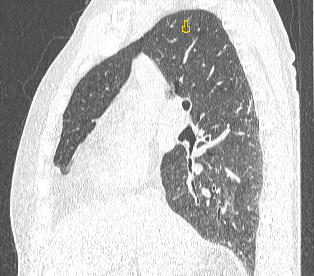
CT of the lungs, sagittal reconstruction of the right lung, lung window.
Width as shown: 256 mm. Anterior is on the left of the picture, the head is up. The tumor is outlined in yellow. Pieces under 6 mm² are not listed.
- Findings: Nodule within the upper right lung, with aerated lung around it, about 9 x 5 mm in this plane. This plane passes near the tumor's edge.